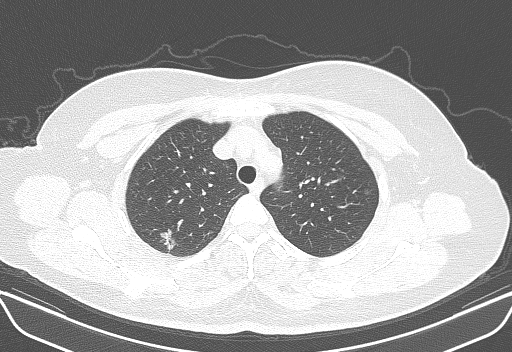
CT of the lungs, axial image at the level of the upper lung zones, lung window (level -700, width 1500 HU).
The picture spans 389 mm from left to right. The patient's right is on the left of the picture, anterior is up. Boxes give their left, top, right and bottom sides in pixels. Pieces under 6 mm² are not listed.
Findings: This slice shows a nodule in the upper right lung, surrounded by aerated lung, posteriorly, about 1.8 x 1.4 cm. Its bounding box is left=159, top=229, right=177, bottom=251.
IMPRESSION: Primary lung cancer should be considered.